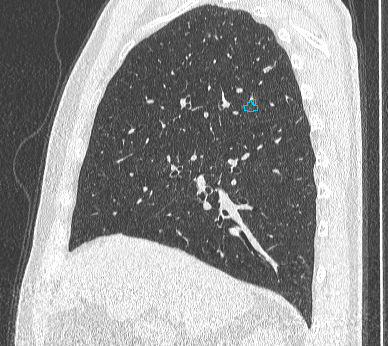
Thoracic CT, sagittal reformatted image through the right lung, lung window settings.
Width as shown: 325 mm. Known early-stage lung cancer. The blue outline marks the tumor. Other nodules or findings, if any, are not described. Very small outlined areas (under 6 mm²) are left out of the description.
FINDINGS: Nodule in the right lung, surrounded by aerated lung, posteriorly, about 10 by 9 mm in this plane. This plane passes near the tumor's edge.